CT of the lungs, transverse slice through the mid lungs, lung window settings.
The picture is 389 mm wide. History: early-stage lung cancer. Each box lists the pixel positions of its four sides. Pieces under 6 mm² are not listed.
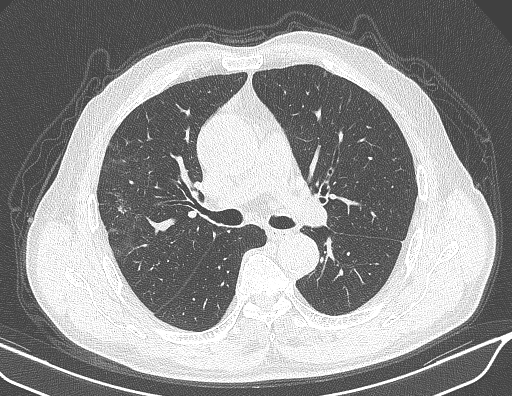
{"findings": "This slice shows a lesion within the mid right lung, with aerated lung around it, about 18 by 15 mm. This slice lies near the upper end of the tumor.", "position": "Its bounding box is left=112, top=194, right=132, bottom=216."}